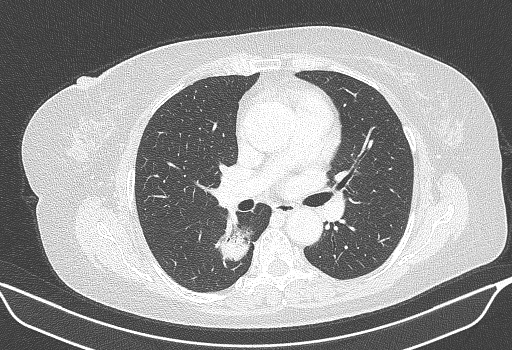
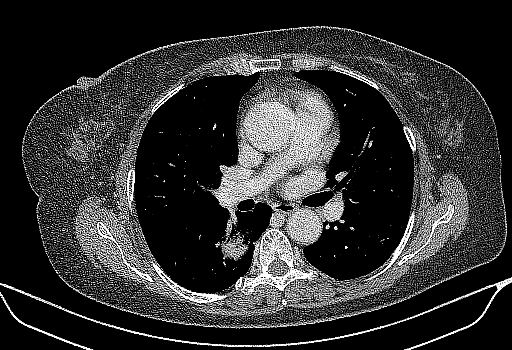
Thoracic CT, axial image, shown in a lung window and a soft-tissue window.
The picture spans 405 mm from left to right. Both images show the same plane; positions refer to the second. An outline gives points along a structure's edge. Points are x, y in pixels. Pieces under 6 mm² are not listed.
Description: There is a solid mass in the mid right lung, toward the back, measuring about 31 by 26 mm on this slice. Its outline runs through 229,226 238,226 244,228 250,234 250,243 247,246 247,255 244,258 236,261 231,259 225,261 223,259 224,256 220,253 216,245.
Summary: Primary lung cancer should be considered.